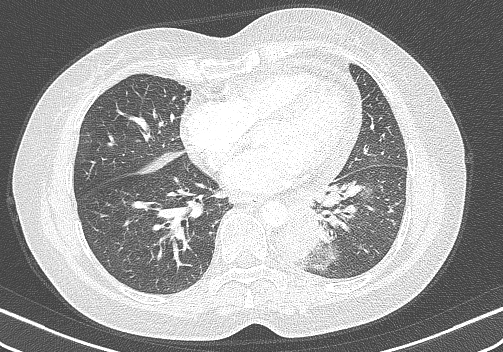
Thoracic CT, transverse slice, lung window settings.
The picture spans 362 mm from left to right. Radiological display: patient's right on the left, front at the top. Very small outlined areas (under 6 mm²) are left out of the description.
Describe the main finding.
This slice shows a solid mass within the lower left lung, toward the back, about 3.9 x 3.5 cm. Primary lung cancer should be considered.